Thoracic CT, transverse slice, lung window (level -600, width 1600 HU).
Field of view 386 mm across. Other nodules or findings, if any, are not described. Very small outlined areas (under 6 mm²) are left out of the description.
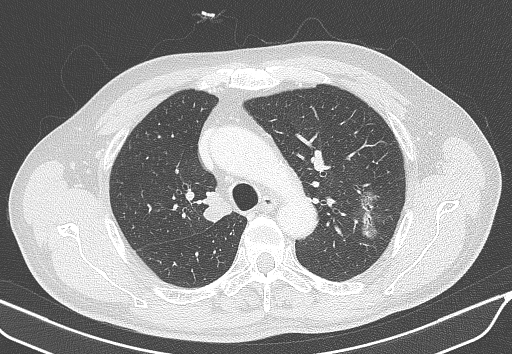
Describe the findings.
There is a mass within the upper left lung, with aerated lung around it, measuring about 3.6 x 2.2 cm on this slice. Concerning for primary lung cancer.